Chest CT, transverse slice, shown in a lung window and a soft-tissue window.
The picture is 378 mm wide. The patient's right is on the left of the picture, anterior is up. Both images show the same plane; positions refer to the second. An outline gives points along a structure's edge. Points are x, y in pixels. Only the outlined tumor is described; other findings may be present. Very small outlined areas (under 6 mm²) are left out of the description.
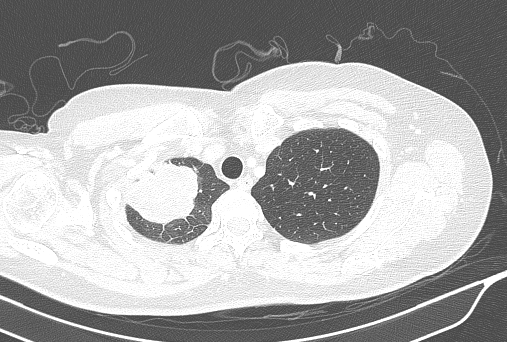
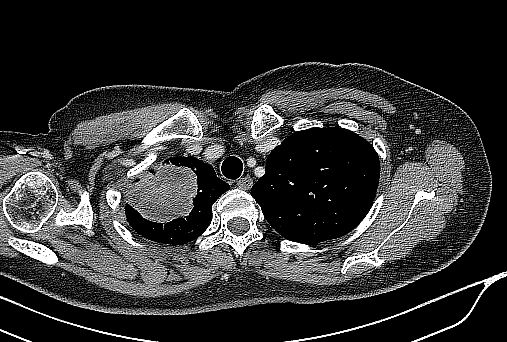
Solid mass in the upper right lung, about 59 x 44 mm in this plane. It has a median attenuation of about 40 HU. Its outline runs through 160,165 172,165 175,167 187,166 193,167 197,171 196,178 199,185 198,202 195,210 185,217 175,218 164,222 153,222 136,213 133,207 128,205 124,200 123,195 129,185 136,185 142,174 151,173 155,167. Suspicious for primary lung cancer.